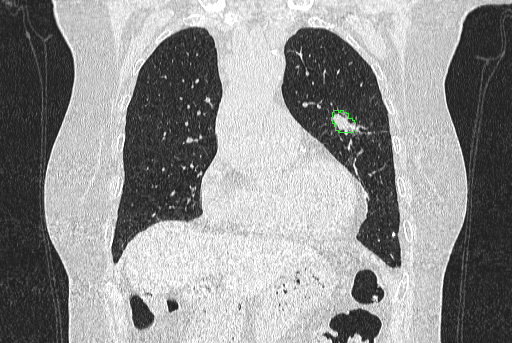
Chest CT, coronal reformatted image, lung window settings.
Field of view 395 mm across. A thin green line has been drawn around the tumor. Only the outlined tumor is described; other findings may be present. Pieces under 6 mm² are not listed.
{"findings": "A solid nodule is seen within the mid left lung, with aerated lung around it; it measures about 2.2 x 1.5 cm here.", "impression": "Primary lung cancer should be considered."}